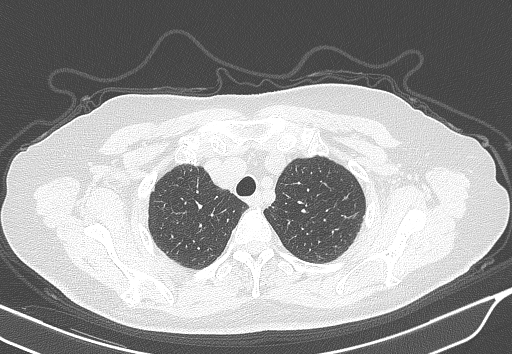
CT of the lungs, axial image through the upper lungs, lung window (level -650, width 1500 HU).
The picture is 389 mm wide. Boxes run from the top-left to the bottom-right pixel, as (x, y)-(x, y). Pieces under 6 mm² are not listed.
Findings: Nodule within the upper left lung, with aerated lung around it, about 11 by 7 mm in this plane. Location on the image: (344, 211)-(357, 221).
Impression: Concerning for primary lung cancer.